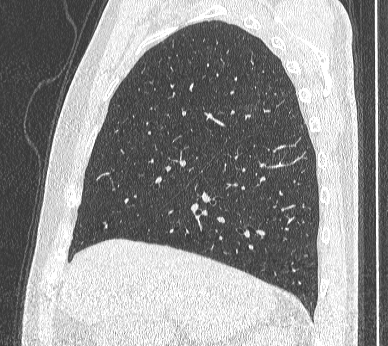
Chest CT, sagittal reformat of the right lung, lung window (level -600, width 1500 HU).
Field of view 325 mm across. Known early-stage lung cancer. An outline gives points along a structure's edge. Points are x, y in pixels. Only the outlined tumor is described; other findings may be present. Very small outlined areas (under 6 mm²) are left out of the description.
The outlined tumor is cut in two separate parts on this plane. The tumor lies in the right lung, surrounded by aerated lung, posteriorly. Part 1 measures about 14 x 11 mm. Part 2 measures about 4 by 4 mm. Part 1. Its outline runs through (243, 105) (247, 106) (257, 105) (258, 109) (254, 111) (254, 114) (252, 116) (246, 115) (246, 111) (242, 109). Part 2. Its edge follows (254, 117) (256, 117) (256, 120) (254, 120). In keeping with the known early-stage lung cancer.